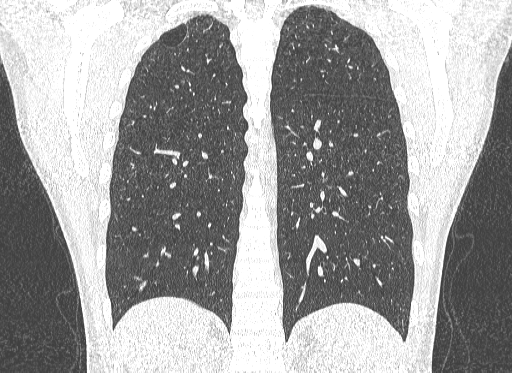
Chest CT, coronal reconstruction, lung window (level -650, width 1500 HU).
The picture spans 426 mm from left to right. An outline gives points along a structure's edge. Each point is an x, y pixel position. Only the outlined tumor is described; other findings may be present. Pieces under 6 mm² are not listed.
- Findings: A nodule is seen in the mid left lung, surrounded by aerated lung; it measures about 10 x 8 mm here. Only the margin of the tumor lies in this plane.
- Position: 323,179 329,180 332,179 332,182 329,183 330,188 327,186 325,182 323,182.